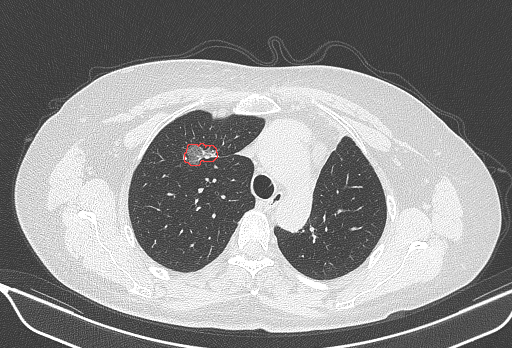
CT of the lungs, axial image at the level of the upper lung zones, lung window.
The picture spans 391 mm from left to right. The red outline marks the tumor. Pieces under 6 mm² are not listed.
- Findings: There is a nodule in the upper right lung, toward the front, measuring about 25 by 18 mm on this slice.
- Impression: Primary lung cancer should be considered.